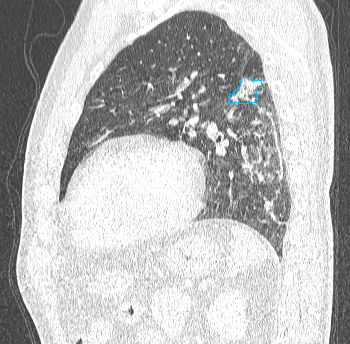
CT of the lungs, sagittal reformat through the left lung, lung window settings.
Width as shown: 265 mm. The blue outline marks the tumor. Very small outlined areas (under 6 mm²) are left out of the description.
A lesion is seen within the left lung, with aerated lung around it, posteriorly; it measures about 28 by 21 mm here. Primary lung cancer should be considered.